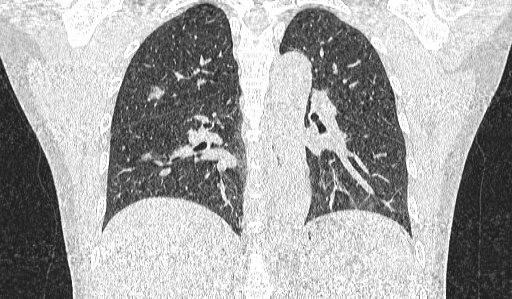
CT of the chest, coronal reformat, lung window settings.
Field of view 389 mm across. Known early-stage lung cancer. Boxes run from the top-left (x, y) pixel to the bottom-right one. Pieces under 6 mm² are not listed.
- Findings: This plane shows a nodule in the mid right lung, surrounded by aerated lung, about 1.7 x 1.2 cm.
- Position: It lies within (146, 84) to (164, 102).
- Impression: This is the known early-stage lung cancer.